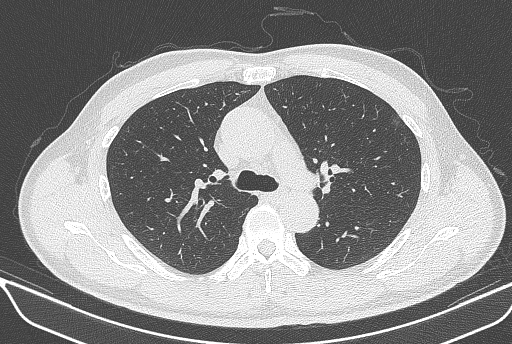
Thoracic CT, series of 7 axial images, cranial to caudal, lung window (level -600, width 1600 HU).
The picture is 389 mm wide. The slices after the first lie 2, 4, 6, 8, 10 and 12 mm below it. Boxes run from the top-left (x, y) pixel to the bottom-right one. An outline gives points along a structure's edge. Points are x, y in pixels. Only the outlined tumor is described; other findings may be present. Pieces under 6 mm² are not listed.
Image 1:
The outlined tumor is cut in two separate parts on this slice. The tumor lies in the left lung, toward the front. Part 1 measures about 13 x 6 mm. Part 2 measures about 8 x 2 mm. Part 1. Outline: 396,116 400,120 400,123 403,126 402,129 398,132 397,131 401,127 400,126 396,127. Part 2. Location on the image: (391, 117) to (393, 127).
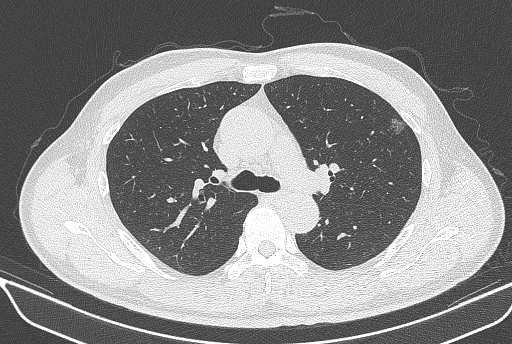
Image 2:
A nodule is seen in the left lung, toward the front; it measures about 13 by 12 mm here. Location on the image: (389, 118) to (405, 134).
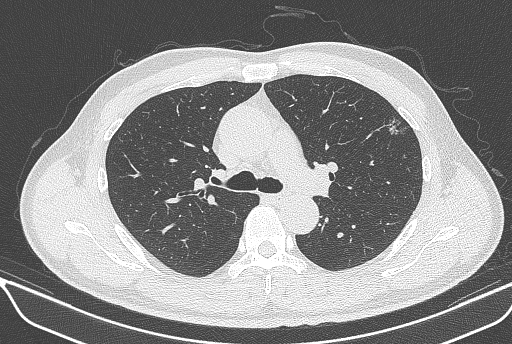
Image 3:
Nodule in the left lung, surrounded by aerated lung, toward the front, about 16 x 13 mm in this plane.
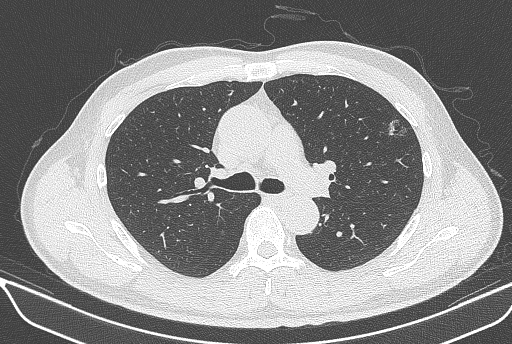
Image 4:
A nodule is seen in the mid left lung, surrounded by aerated lung, anteriorly; it measures about 15 x 14 mm here.
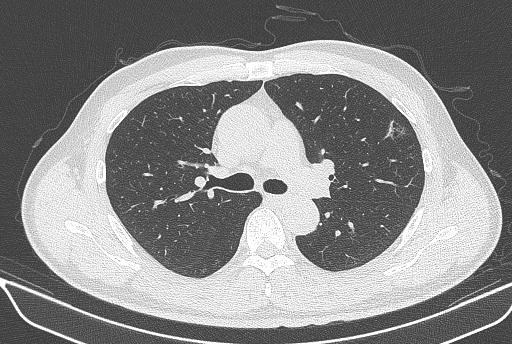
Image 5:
The nodule measures about 16 x 15 mm here.
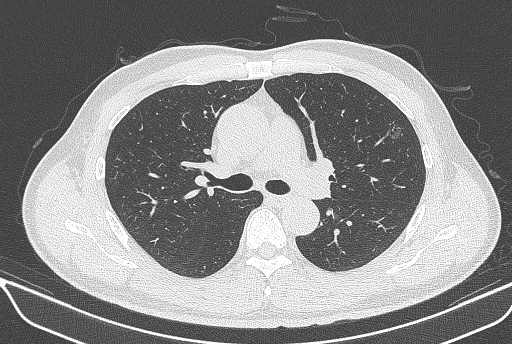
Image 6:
At this level it is about 15 x 13 mm. Its bounding box is (387, 122) to (403, 140).
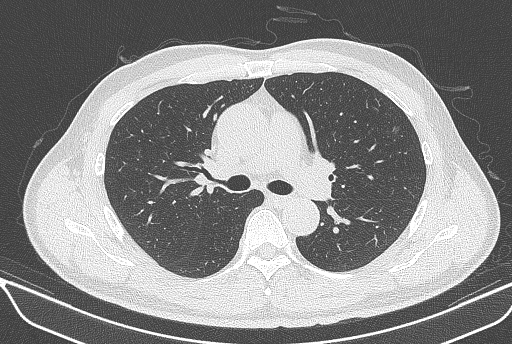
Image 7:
At this level it is about 12 x 10 mm. It lies within (388, 126) to (400, 141).
Summary: The nodule measures 1.6 x 1.5 cm at its widest and spans 16 mm craniocaudally. Suspicious for primary lung cancer.